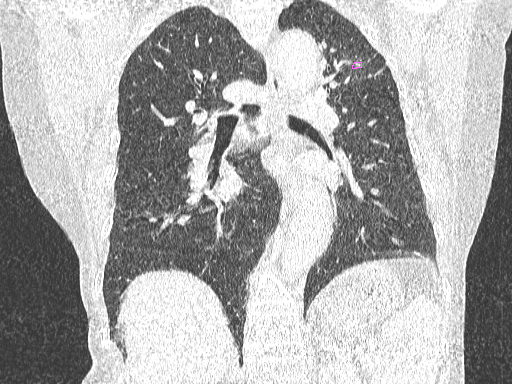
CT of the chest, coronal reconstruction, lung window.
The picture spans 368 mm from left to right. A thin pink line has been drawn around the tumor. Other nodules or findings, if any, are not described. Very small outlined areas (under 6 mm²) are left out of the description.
A nodule is seen within the upper left lung, with aerated lung around it; it measures about 6 by 4 mm here. Only the margin of the tumor lies in this plane.